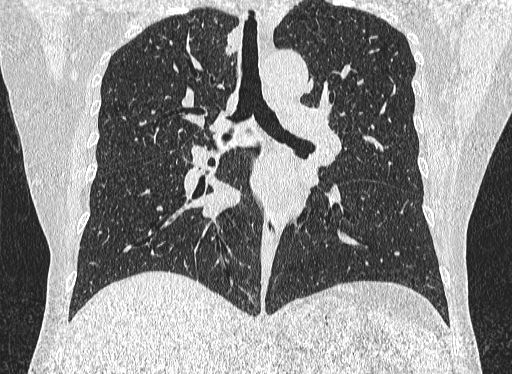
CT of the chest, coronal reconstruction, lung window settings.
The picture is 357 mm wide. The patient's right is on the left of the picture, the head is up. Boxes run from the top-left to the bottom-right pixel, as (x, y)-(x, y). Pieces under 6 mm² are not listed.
A lesion is seen in the upper right lung; it measures about 13 x 7 mm here. This plane passes near the tumor's edge. Its bounding box is (230, 36)-(237, 52).